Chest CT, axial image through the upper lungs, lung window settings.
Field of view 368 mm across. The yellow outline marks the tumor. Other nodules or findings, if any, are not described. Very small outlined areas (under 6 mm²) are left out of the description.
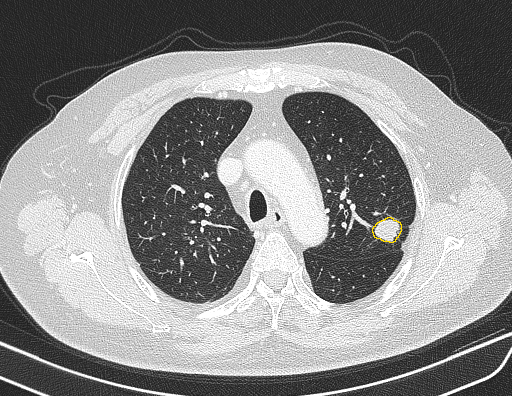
This slice shows a solid nodule in the upper left lung, surrounded by aerated lung, about 2.1 x 1.8 cm. Primary lung cancer should be considered.